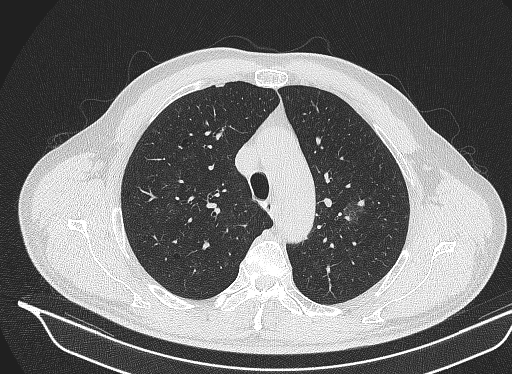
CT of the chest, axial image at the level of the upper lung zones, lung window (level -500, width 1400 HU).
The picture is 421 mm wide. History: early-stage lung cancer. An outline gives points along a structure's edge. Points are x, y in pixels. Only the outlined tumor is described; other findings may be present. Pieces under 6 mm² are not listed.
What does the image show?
A nodule is seen in the upper left lung, surrounded by aerated lung; it measures about 23 x 19 mm here. This is the known early-stage lung cancer.
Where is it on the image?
Its outline runs through (353, 199) (356, 200) (360, 204) (365, 212) (361, 216) (362, 218) (359, 222) (356, 221) (352, 225) (350, 224) (345, 225) (342, 222) (342, 221) (343, 222) (344, 221) (343, 208) (346, 204) (349, 204) (351, 200).